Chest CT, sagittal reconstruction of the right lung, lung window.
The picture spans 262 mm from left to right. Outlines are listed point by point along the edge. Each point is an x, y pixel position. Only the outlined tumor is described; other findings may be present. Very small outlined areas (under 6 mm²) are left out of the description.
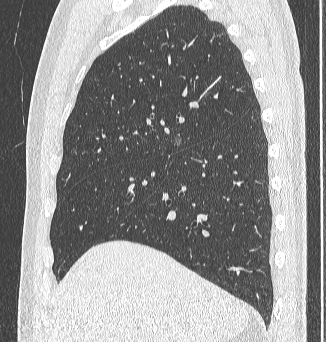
{"findings": "Two separate areas of tumor are outlined on this plane. The tumor lies in the mid right lung, surrounded by aerated lung. Part 1 measures about 14 x 7 mm. Part 2 measures about 9 x 6 mm.", "position": "Part 1. Its edge follows (161, 138) (163, 138) (166, 142) (165, 152) (163, 154) (159, 153) (159, 145). Part 2. Its outline runs through (175, 137) (178, 137) (181, 139) (179, 146) (176, 142).", "impression": "Suspicious for primary lung cancer."}